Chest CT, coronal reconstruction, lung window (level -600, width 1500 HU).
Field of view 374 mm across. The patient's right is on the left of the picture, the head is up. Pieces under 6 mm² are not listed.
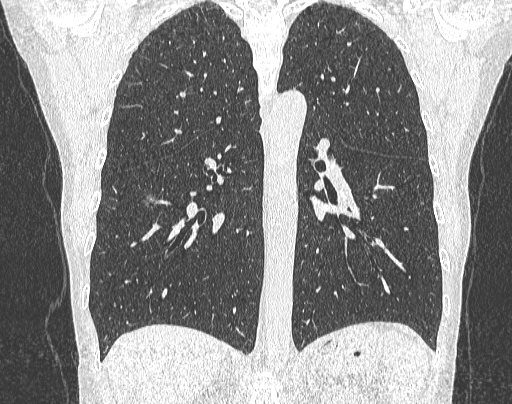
Findings: This plane shows a nodule in the mid right lung, surrounded by aerated lung, about 18 by 14 mm.
Conclusion: Suspicious for primary lung cancer.